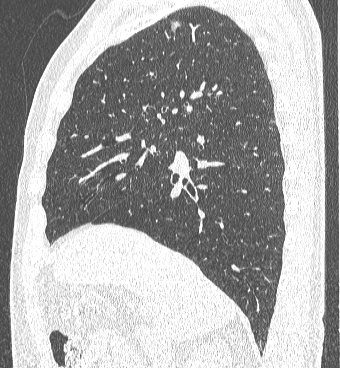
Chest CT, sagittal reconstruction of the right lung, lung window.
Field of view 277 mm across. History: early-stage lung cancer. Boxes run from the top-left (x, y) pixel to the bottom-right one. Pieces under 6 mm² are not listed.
Findings: This plane shows a nodule in the upper right lung, surrounded by aerated lung, about 1.3 x 1.0 cm. It lies within (170, 17) to (182, 31).
Impression: In keeping with the known early-stage lung cancer.